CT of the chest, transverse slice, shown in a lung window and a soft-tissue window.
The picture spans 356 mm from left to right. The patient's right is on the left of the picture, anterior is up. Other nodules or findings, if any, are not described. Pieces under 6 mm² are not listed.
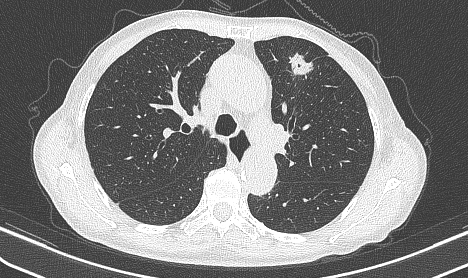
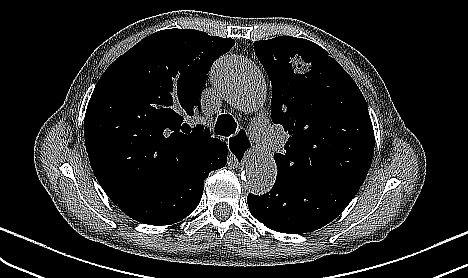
{"findings": "A nodule is seen within the left lung, with aerated lung around it, toward the front; it measures about 21 by 18 mm here.", "impression": "Primary lung cancer should be considered."}